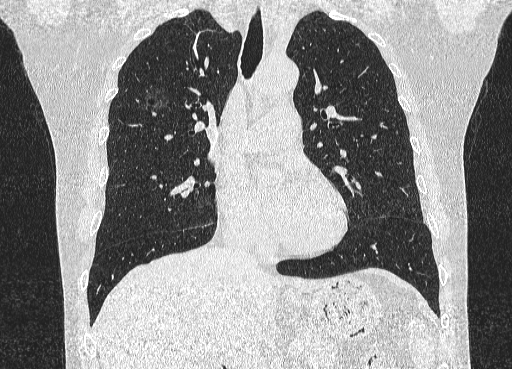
Chest CT, coronal reformat, lung window.
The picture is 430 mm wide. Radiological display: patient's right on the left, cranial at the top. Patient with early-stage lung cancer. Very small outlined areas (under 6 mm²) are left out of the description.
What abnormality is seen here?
Lesion within the right lung, with aerated lung around it, about 2.3 x 2.3 cm in this plane. In keeping with the known early-stage lung cancer.